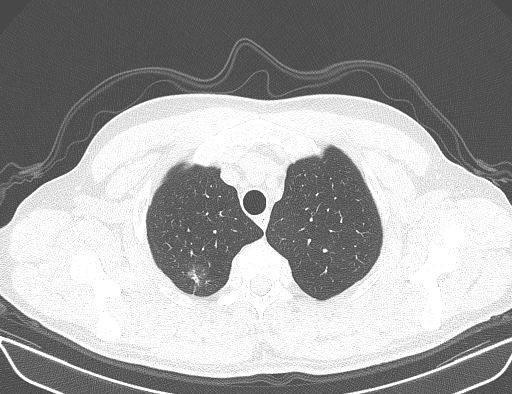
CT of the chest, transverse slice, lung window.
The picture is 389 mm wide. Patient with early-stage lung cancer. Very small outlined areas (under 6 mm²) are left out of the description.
On this image: This slice shows a nodule within the upper right lung, with aerated lung around it, toward the back, about 2.1 x 1.8 cm.
Conclusion: This is the known early-stage lung cancer.